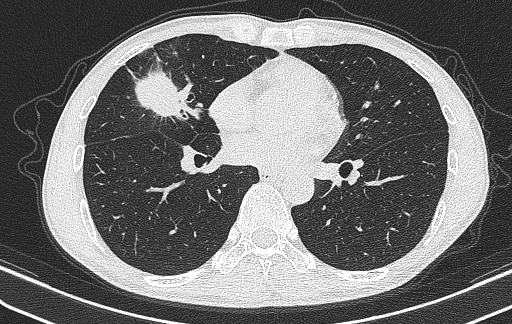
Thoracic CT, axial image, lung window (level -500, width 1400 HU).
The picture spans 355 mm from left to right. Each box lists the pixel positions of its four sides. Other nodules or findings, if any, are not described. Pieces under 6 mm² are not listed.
Description: This slice shows a solid mass in the right lung, surrounded by aerated lung, toward the front, about 38 x 32 mm. Location on the image: left=133, top=69, right=182, bottom=117.
Impression: Concerning for primary lung cancer.